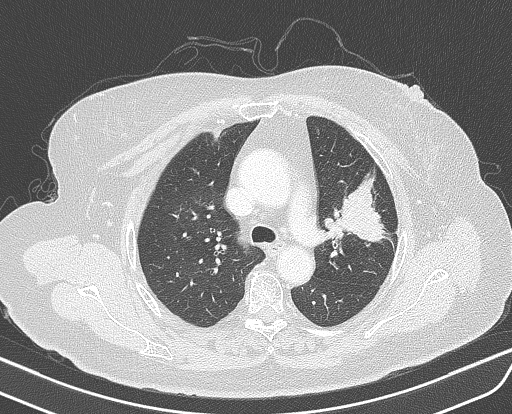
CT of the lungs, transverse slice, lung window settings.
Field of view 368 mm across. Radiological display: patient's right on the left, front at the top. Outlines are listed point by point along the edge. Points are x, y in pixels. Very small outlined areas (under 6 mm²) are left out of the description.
FINDINGS: There is a solid mass in the left lung, measuring about 46 by 30 mm on this slice. Outline: 363,181 369,186 368,192 373,194 373,200 370,203 371,209 377,212 382,223 380,228 382,233 379,240 376,239 370,243 366,241 366,238 359,238 355,233 350,232 341,222 343,216 340,210 343,207 342,205.
IMPRESSION: Primary lung cancer should be considered.